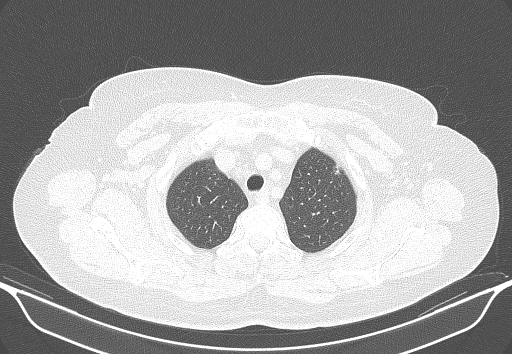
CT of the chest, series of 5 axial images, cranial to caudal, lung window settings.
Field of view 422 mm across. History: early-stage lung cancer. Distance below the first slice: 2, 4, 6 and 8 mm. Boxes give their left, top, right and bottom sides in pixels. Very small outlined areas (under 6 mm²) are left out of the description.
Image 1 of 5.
A nodule is seen in the upper left lung, anteriorly; it measures about 12 x 8 mm here. Position: left=333, top=167, right=342, bottom=177.
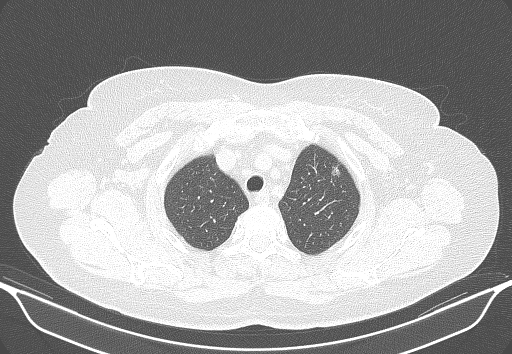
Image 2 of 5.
Nodule within the upper left lung, with aerated lung around it, toward the front, about 1.4 x 1.2 cm in this plane. Its bounding box is left=330, top=164, right=342, bottom=179.
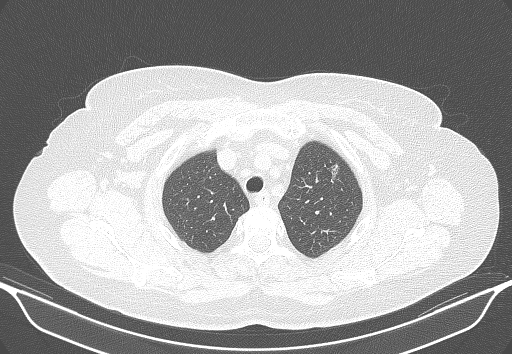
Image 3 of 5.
At this level it is about 14 by 10 mm. Its bounding box is left=330, top=164, right=339, bottom=179.
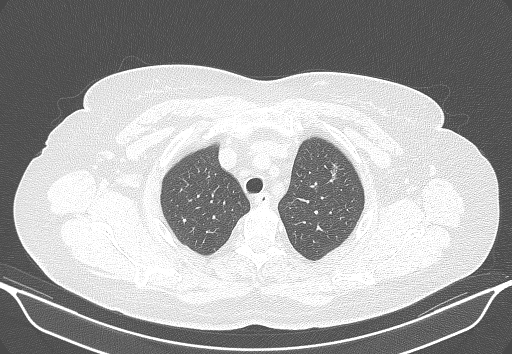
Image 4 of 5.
At this level it is about 13 by 9 mm. It lies within left=331, top=165, right=339, bottom=178.
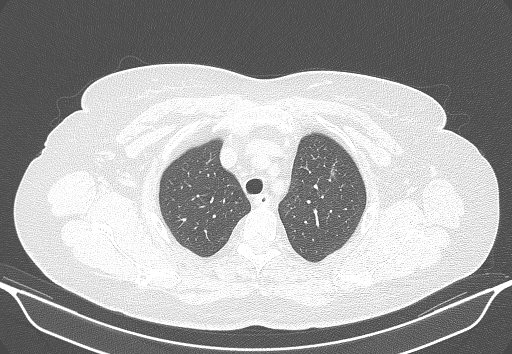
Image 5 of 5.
The nodule measures about 9 x 6 mm here. It lies within left=331, top=168, right=337, bottom=177.
Conclusion: The nodule measures 14 x 12 mm at its widest and spans 13 mm craniocaudally. In keeping with the known early-stage lung cancer.